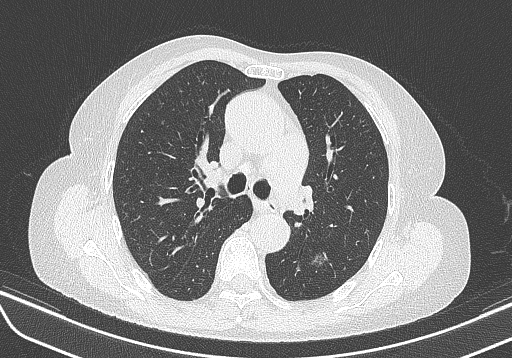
CT of the chest, transverse slice at the level of the middle lung zones, lung window.
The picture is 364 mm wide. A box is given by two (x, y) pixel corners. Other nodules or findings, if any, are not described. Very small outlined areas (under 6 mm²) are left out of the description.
{"findings": "There is a nodule within the mid left lung, with aerated lung around it, toward the back, measuring about 1.5 x 1.2 cm on this slice.", "position": "It lies within (310, 253)-(329, 268).", "impression": "Concerning for primary lung cancer."}